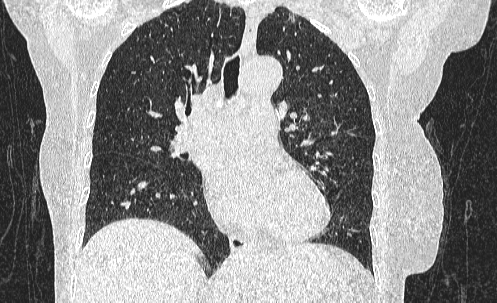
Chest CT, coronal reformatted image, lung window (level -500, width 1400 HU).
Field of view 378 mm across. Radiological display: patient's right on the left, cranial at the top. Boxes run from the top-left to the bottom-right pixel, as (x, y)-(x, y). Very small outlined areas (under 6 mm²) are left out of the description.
Description: This plane shows a nodule in the upper left lung, about 1.3 x 1.1 cm. Position: (283, 12)-(298, 25).
Impression: Concerning for primary lung cancer.